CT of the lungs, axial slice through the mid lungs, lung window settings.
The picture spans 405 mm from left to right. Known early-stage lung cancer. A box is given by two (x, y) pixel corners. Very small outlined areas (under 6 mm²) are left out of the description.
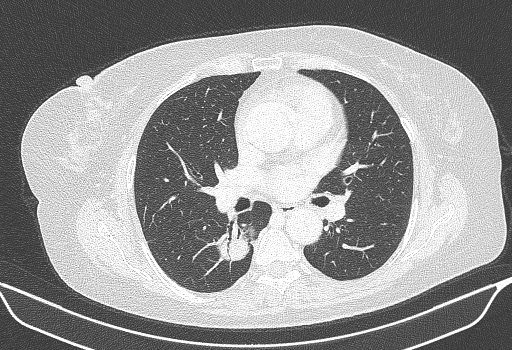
Findings: Solid mass in the mid right lung, toward the back, about 34 x 27 mm in this plane. Its bounding box is (216, 226)-(252, 263).
Conclusion: In keeping with the known early-stage lung cancer.